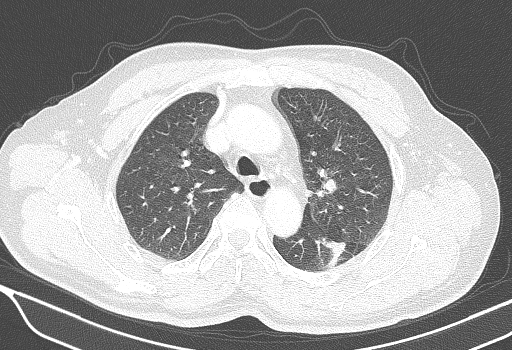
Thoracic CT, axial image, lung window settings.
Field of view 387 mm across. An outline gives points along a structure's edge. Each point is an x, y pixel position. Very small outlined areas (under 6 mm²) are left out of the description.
A lesion is seen in the left lung, surrounded by aerated lung, toward the back; it measures about 2.3 x 1.6 cm here. Outline: 325,238 328,238 330,242 334,241 335,243 336,241 339,241 347,245 347,248 341,253 340,256 337,257 336,260 332,259 332,254 335,252 331,247 326,248 324,245 322,246 318,245 318,242 322,241. Primary lung cancer should be considered.